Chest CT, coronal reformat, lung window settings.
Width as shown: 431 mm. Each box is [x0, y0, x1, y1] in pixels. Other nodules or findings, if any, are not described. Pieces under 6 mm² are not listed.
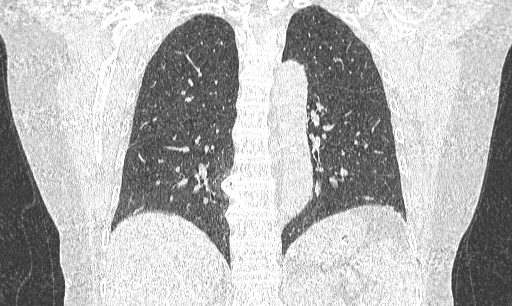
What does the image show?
A nodule is seen within the upper right lung, with aerated lung around it; it measures about 11 by 7 mm here. Primary lung cancer should be considered.
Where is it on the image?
It lies within [173, 48, 180, 60].